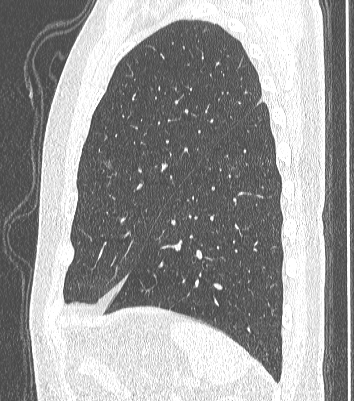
CT of the chest, sagittal reconstruction of the left lung, lung window.
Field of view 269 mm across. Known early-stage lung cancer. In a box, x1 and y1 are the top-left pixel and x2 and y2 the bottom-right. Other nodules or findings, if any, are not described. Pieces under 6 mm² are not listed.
{"findings": "Nodule in the mid left lung, surrounded by aerated lung, toward the front, about 12 x 8 mm in this plane.", "position": "It lies within x1=103 y1=157 x2=112 y2=171.", "impression": "This is the known early-stage lung cancer."}